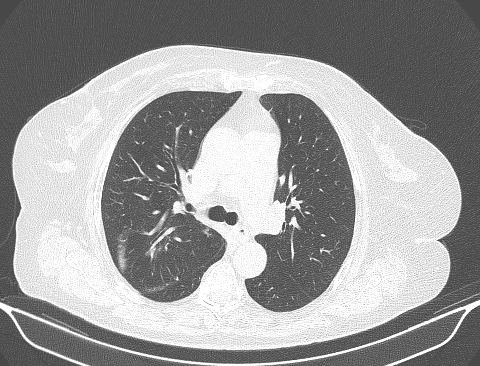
Chest CT, transverse slice, lung window.
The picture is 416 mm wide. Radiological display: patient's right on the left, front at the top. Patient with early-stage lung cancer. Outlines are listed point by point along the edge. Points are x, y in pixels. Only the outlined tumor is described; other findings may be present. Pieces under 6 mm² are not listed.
{"findings": "There is a nodule within the right lung, with aerated lung around it, measuring about 22 x 15 mm on this slice.", "position": "Its edge follows (156, 237) (158, 239) (163, 238) (164, 242) (162, 246) (157, 250) (157, 255) (156, 256) (154, 257) (148, 256) (145, 253) (146, 251) (145, 247) (148, 244) (148, 241).", "impression": "In keeping with the known early-stage lung cancer."}